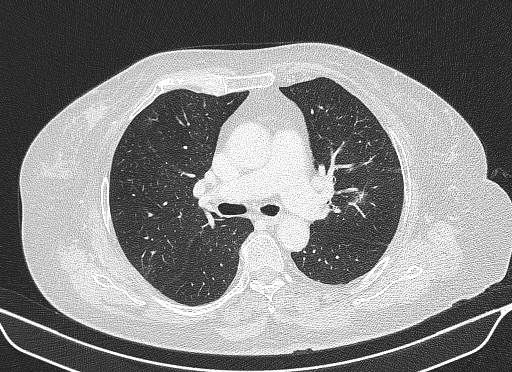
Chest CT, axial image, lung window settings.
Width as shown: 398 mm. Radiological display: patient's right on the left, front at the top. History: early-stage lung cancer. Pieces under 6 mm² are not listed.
Description: A nodule is seen within the left lung, with aerated lung around it; it measures about 18 by 11 mm here. The tumor is larger on the slices below.